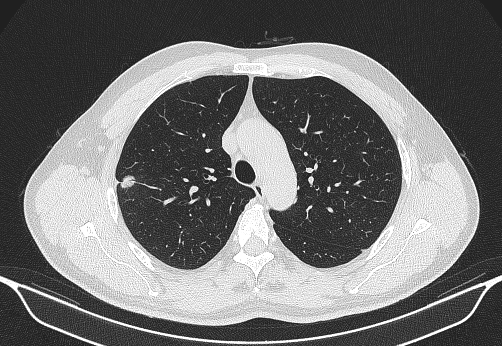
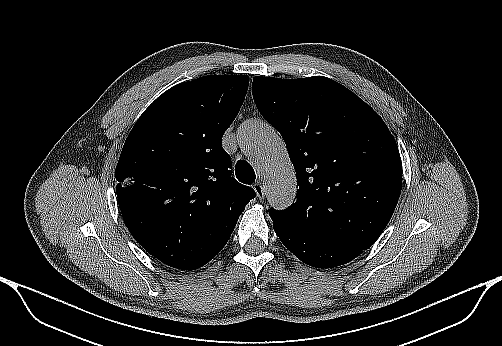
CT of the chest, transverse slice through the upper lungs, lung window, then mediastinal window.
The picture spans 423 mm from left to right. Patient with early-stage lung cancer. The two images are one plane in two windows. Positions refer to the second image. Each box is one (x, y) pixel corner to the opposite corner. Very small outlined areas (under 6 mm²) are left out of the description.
There is a solid nodule in the upper right lung, surrounded by aerated lung, measuring about 16 x 12 mm on this slice. Position: (118, 175) to (136, 188). In keeping with the known early-stage lung cancer.